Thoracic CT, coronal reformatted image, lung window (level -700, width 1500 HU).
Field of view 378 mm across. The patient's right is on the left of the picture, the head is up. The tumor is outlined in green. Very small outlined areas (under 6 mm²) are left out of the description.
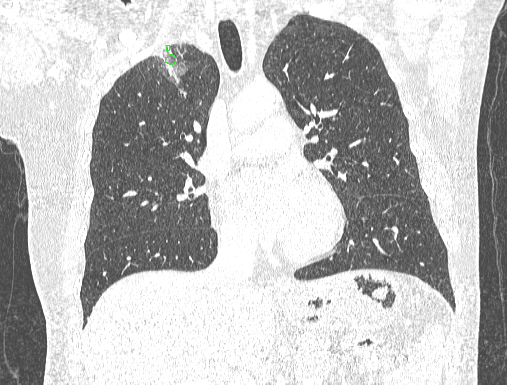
Lesion in the upper right lung, about 7 by 7 mm in this plane. This plane passes near the tumor's edge.